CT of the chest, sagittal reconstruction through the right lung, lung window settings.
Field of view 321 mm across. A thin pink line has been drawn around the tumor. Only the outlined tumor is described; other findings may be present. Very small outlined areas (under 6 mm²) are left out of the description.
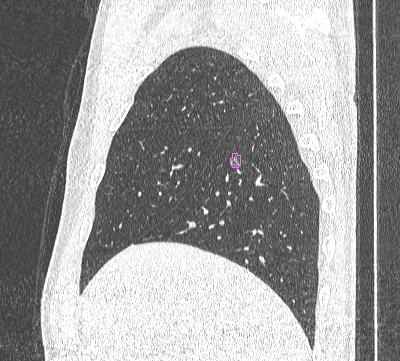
There is a nodule within the mid right lung, with aerated lung around it, measuring about 11 x 9 mm on this plane. Concerning for primary lung cancer.